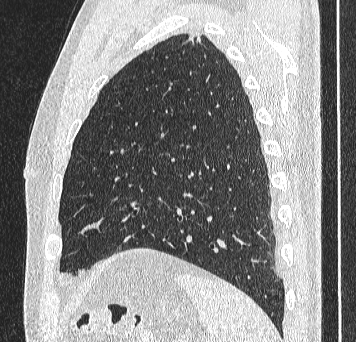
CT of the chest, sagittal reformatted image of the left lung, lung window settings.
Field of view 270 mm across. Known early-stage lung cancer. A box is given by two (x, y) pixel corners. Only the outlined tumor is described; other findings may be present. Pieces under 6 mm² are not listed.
FINDINGS: There is a solid nodule within the upper left lung, measuring about 13 by 10 mm on this plane. Position: (188, 33)-(201, 48).
IMPRESSION: In keeping with the known early-stage lung cancer.